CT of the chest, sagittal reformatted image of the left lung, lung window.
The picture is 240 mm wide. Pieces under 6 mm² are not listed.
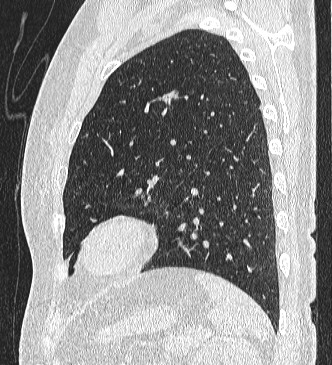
Description: A nodule is seen within the left lung, with aerated lung around it; it measures about 18 by 11 mm here.
IMPRESSION: Suspicious for primary lung cancer.